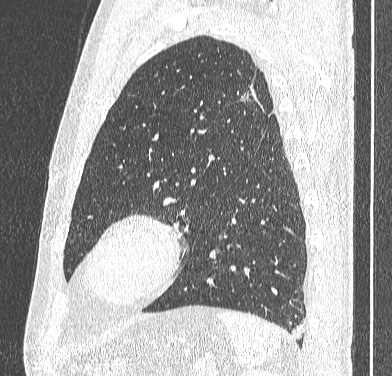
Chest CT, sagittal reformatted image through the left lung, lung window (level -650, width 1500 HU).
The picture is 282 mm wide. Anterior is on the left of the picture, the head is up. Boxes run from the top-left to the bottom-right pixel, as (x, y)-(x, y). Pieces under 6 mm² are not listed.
Findings: A nodule is seen within the upper left lung, with aerated lung around it, toward the back; it measures about 10 x 8 mm here. This plane passes near the tumor's edge. Position: (241, 90)-(251, 101).